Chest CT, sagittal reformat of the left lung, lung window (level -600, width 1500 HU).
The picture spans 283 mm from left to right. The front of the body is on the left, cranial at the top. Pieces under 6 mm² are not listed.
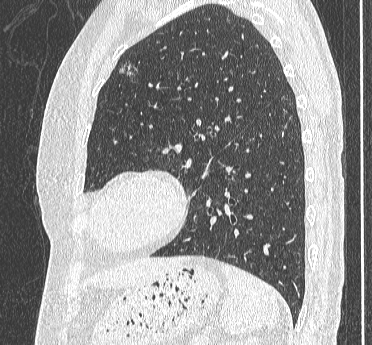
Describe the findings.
A nodule is seen within the upper left lung, with aerated lung around it, toward the front; it measures about 1.7 x 1.5 cm here. Primary lung cancer should be considered.